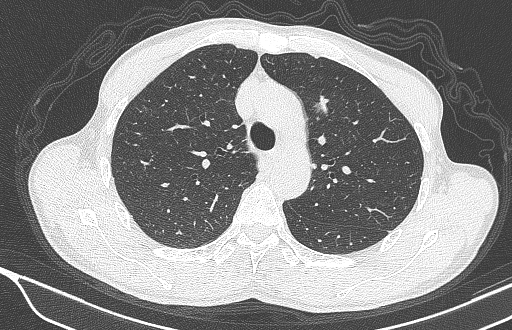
Chest CT, axial image, lung window.
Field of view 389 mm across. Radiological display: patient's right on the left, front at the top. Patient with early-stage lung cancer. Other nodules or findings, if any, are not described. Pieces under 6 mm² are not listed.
{"findings": "There is a nodule in the upper left lung, surrounded by aerated lung, anteriorly, measuring about 15 by 12 mm on this slice.", "impression": "In keeping with the known early-stage lung cancer."}